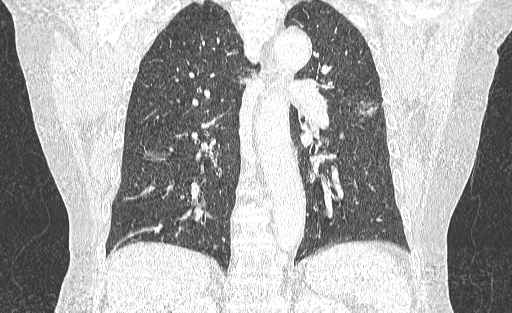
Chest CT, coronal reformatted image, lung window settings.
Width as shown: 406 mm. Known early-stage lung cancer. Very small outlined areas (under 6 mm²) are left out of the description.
{"findings": "Nodule in the mid left lung, surrounded by aerated lung, about 20 x 16 mm in this plane.", "impression": "This is the known early-stage lung cancer."}